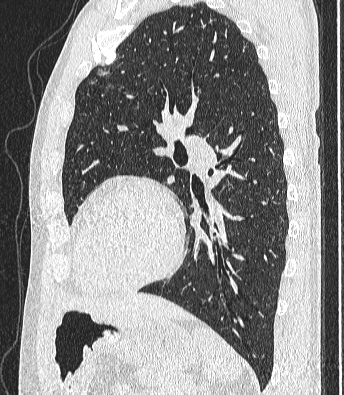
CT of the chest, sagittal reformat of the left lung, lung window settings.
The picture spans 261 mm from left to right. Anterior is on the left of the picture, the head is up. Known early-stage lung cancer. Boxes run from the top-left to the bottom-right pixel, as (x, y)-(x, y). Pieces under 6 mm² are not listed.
FINDINGS: Two separate areas of tumor are outlined on this plane. The tumor lies in the upper left lung, toward the front. Part 1 measures about 23 x 12 mm. Part 2 measures about 16 by 7 mm. Part 1. It lies within (89, 68)-(113, 86). Part 2. It lies within (105, 84)-(113, 104).
Summary: This is the known early-stage lung cancer.